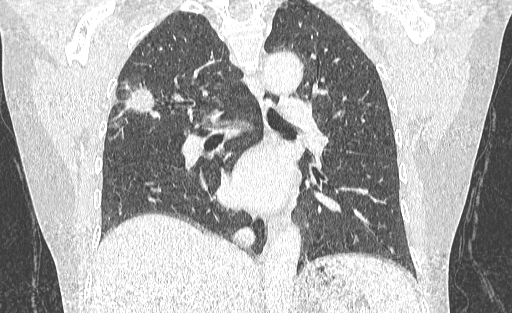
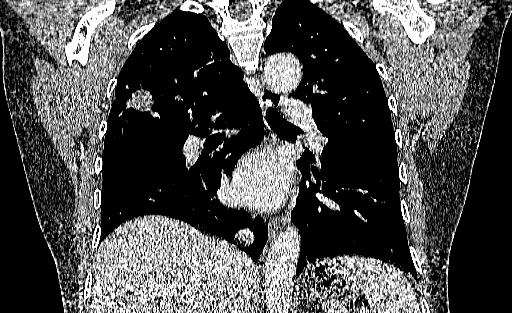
CT of the lungs, coronal reconstruction, shown in a lung window and a soft-tissue window.
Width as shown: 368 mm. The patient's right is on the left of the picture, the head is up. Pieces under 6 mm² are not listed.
Description: This plane shows a solid nodule in the right lung, surrounded by aerated lung, about 2.3 x 2.2 cm. It has a median density of about 40 HU.
Impression: Suspicious for primary lung cancer.